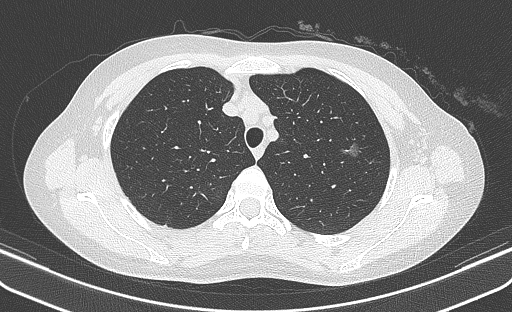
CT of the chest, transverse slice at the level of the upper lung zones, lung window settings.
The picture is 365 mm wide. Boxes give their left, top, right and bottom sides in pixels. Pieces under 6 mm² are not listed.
FINDINGS: Nodule within the upper left lung, with aerated lung around it, about 12 x 12 mm in this plane. Position: left=343, top=142, right=358, bottom=158.
Summary: Concerning for primary lung cancer.